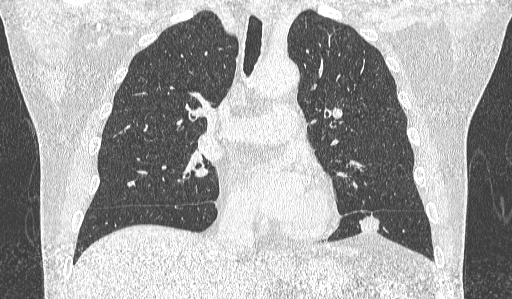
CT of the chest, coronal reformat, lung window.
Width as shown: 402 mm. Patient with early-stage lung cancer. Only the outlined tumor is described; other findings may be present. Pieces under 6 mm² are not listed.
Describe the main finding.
Solid nodule within the lower left lung, about 17 x 16 mm in this plane. In keeping with the known early-stage lung cancer.